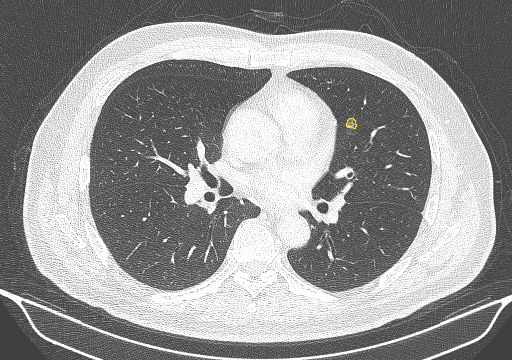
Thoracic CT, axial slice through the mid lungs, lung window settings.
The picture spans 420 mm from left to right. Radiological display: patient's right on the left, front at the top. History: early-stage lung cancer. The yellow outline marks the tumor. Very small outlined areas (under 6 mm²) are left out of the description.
Description: A nodule is seen within the mid left lung, with aerated lung around it, toward the front; it measures about 8 x 7 mm here. This slice lies near the lower end of the tumor.